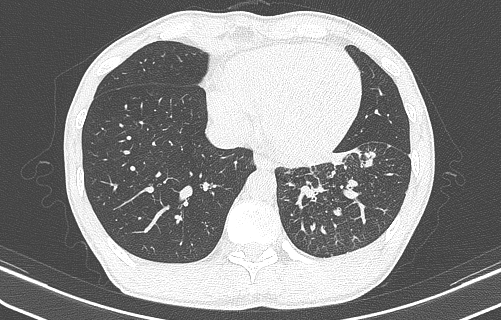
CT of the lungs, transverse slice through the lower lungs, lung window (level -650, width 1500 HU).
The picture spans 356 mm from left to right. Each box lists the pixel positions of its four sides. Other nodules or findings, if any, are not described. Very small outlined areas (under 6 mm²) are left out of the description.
There is a lesion in the lower left lung, measuring about 7 x 3 mm on this slice. This slice lies near the lower end of the tumor. It lies within left=357, top=152, right=365, bottom=156.